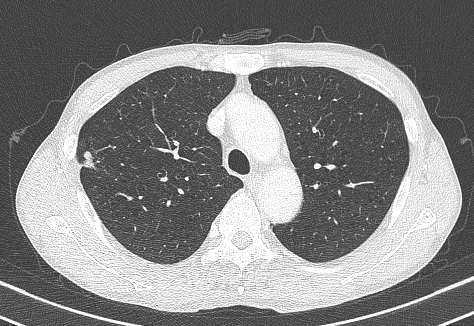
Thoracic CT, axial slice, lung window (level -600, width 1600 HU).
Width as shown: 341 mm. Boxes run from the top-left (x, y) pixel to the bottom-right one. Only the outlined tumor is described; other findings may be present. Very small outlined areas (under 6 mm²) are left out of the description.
FINDINGS: This slice shows a nodule in the upper right lung, surrounded by aerated lung, about 1.5 x 1.3 cm. It lies within (82, 150) to (98, 168).
Impression: Suspicious for primary lung cancer.